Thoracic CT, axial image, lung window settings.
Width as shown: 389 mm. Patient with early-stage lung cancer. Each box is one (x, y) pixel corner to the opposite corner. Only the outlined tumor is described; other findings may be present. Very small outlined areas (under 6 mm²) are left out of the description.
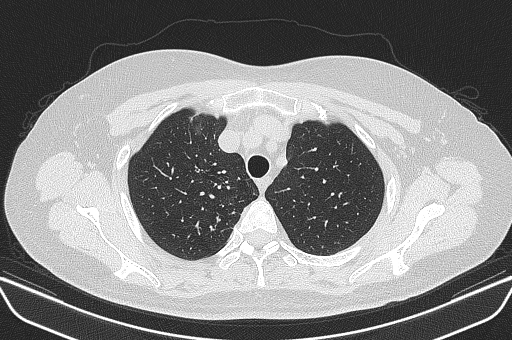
Findings: This slice shows a nodule in the upper right lung, surrounded by aerated lung, anteriorly, about 15 x 12 mm. Position: (190, 117) to (204, 132).
IMPRESSION: This is the known early-stage lung cancer.